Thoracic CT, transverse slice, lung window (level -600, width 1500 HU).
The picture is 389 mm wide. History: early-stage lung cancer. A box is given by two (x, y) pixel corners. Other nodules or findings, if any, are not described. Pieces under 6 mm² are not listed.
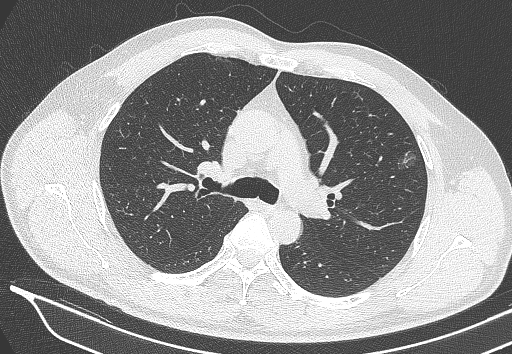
{"findings": "A nodule is seen within the left lung, with aerated lung around it; it measures about 16 x 14 mm here.", "position": "(399, 151)-(415, 169).", "impression": "This is the known early-stage lung cancer."}